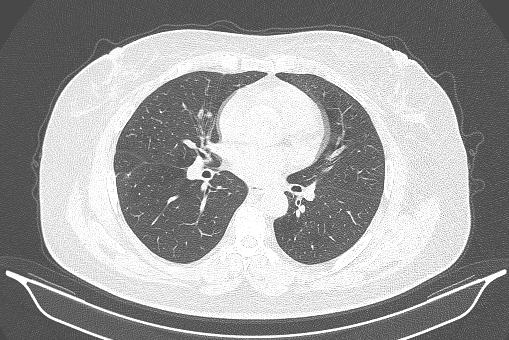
Thoracic CT, axial image at the level of the middle lung zones, lung window.
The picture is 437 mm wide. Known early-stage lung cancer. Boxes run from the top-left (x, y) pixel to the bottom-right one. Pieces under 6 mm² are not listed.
There is a nodule in the mid right lung, surrounded by aerated lung, measuring about 6 x 5 mm on this slice. This slice lies near the upper end of the tumor. It lies within (125, 172) to (131, 177).